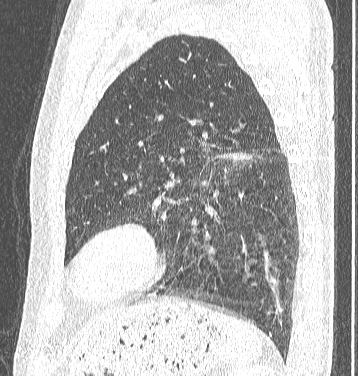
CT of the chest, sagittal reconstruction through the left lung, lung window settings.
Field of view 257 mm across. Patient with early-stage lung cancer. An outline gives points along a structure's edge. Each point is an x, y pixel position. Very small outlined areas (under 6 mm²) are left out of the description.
Findings: There is a lesion in the mid left lung, surrounded by aerated lung, posteriorly, measuring about 24 by 12 mm on this plane. This plane passes near the tumor's edge. Its outline runs through 226,150 248,150 248,160 246,160 245,162 237,162 236,160 232,162 231,160 217,159 216,157 217,154 222,152 224,153.